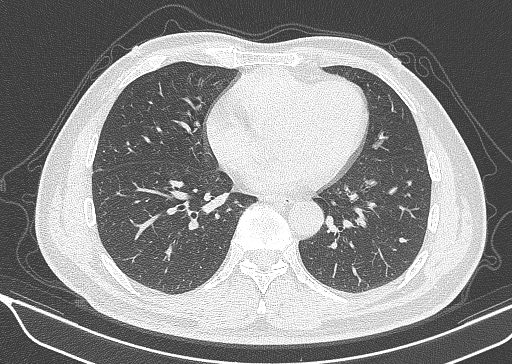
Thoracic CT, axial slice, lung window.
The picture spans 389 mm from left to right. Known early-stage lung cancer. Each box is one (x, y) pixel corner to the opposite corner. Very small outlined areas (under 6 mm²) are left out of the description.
- Findings: Nodule in the lower right lung, surrounded by aerated lung, about 5 by 5 mm in this plane. The tumor is larger on the slices above.
- Position: It lies within (155, 188) to (160, 193).